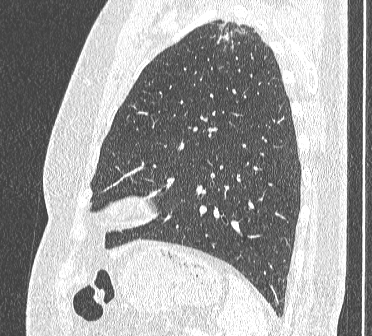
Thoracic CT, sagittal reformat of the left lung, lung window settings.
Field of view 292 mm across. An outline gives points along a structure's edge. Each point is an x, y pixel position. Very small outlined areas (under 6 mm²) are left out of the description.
Lesion within the upper left lung, about 28 by 25 mm in this plane. Its outline runs through 225,23 234,28 237,27 239,23 242,23 244,27 248,25 250,28 250,37 246,38 241,36 240,32 238,34 236,49 231,52 223,49 223,43 225,41 217,30 218,25 223,25. Primary lung cancer should be considered.